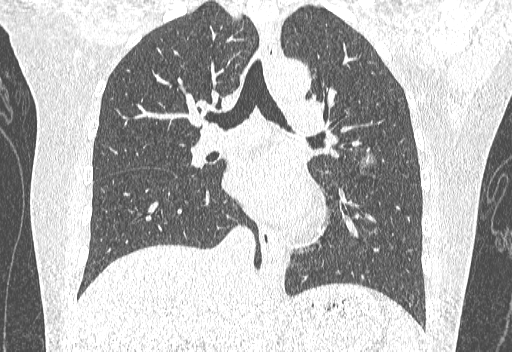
Thoracic CT, coronal reconstruction, lung window (level -700, width 1500 HU).
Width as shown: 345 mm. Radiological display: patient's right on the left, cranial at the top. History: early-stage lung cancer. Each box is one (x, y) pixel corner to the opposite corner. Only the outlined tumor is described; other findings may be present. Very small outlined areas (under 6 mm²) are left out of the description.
FINDINGS: This plane shows a nodule in the mid left lung, surrounded by aerated lung, about 1.4 x 1.2 cm. Location on the image: (358, 151) to (375, 170).
Impression: This is the known early-stage lung cancer.